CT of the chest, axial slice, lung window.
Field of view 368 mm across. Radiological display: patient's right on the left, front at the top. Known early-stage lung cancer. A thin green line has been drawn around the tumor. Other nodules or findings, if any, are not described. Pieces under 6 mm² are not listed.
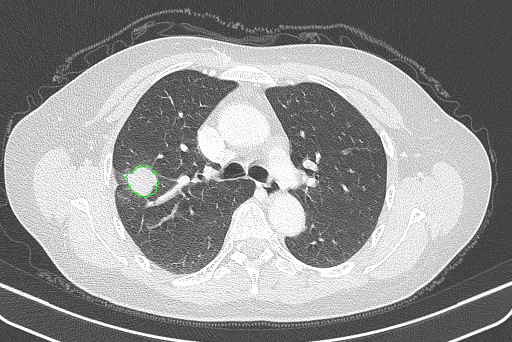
Findings: A solid nodule is seen within the right lung, with aerated lung around it; it measures about 23 x 21 mm here.
Conclusion: In keeping with the known early-stage lung cancer.